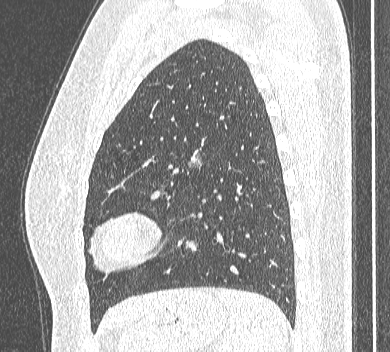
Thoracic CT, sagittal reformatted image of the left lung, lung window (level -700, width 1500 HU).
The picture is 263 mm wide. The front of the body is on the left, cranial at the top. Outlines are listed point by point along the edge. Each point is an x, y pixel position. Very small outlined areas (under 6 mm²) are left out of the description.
On this image: Nodule within the mid left lung, with aerated lung around it, about 14 x 12 mm in this plane. Its outline runs through 197,154 199,154 200,156 204,156 206,159 206,161 202,163 202,167 199,170 197,168 189,167 187,162 187,160 191,156 196,156.
Conclusion: Suspicious for primary lung cancer.